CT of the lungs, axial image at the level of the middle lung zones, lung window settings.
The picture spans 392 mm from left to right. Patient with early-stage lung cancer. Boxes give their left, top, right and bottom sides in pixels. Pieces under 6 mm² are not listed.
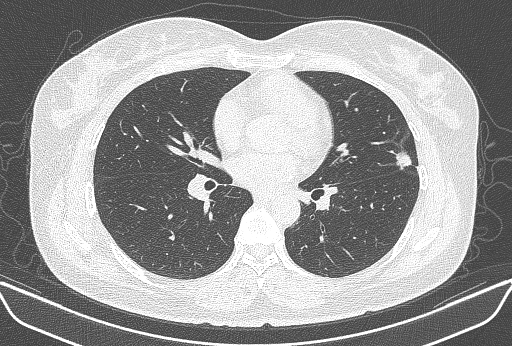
{"findings": "Solid nodule in the mid left lung, surrounded by aerated lung, about 15 x 13 mm in this plane.", "position": "It lies within left=395, top=149, right=410, bottom=167.", "impression": "In keeping with the known early-stage lung cancer."}